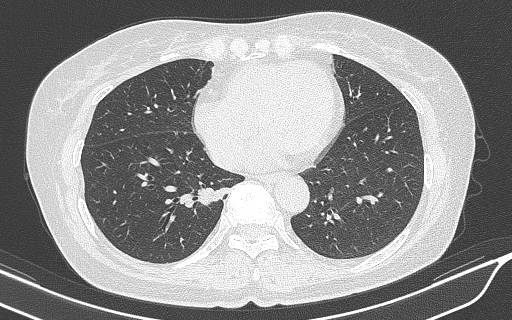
Chest CT, axial image through the lower lungs, lung window settings.
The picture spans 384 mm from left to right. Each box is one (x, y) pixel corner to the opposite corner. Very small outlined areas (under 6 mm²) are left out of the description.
{"findings": "A solid nodule is seen within the lower right lung; it measures about 24 x 15 mm here.", "position": "It lies within (196, 187) to (227, 206).", "impression": "Concerning for primary lung cancer."}